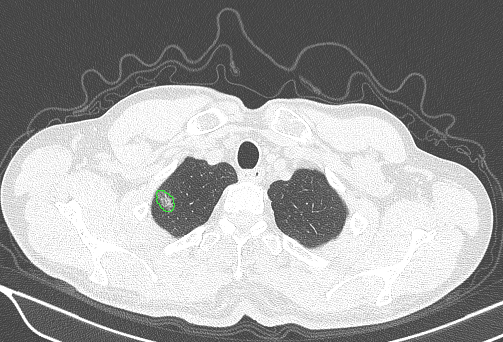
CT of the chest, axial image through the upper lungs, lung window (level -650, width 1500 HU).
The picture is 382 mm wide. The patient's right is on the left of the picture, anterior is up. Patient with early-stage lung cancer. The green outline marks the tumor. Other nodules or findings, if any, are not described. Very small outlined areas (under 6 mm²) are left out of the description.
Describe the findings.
A nodule is seen within the upper right lung; it measures about 1.8 x 1.1 cm here. This is the known early-stage lung cancer.